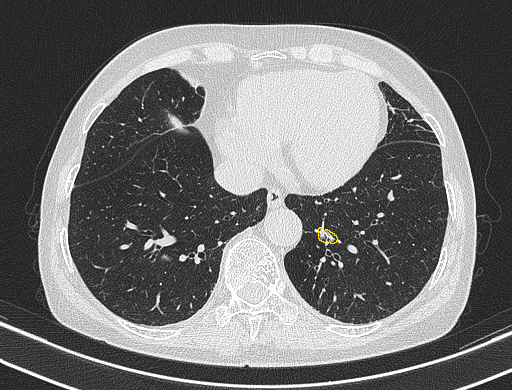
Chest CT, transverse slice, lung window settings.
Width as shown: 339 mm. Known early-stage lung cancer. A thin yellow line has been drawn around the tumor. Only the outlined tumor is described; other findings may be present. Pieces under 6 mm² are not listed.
- Findings: A nodule is seen in the lower left lung, surrounded by aerated lung; it measures about 14 by 8 mm here.
- Impression: This is the known early-stage lung cancer.